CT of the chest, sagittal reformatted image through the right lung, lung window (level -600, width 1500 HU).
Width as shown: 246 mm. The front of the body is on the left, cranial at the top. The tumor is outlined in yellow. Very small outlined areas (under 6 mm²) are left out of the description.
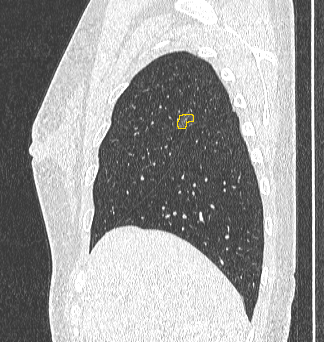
This plane shows a nodule in the mid right lung, surrounded by aerated lung, about 14 x 9 mm. Primary lung cancer should be considered.